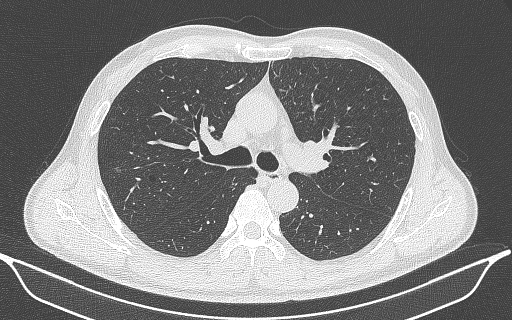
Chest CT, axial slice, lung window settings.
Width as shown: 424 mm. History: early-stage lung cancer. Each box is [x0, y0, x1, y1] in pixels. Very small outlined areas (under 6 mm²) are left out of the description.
There is a nodule in the right lung, surrounded by aerated lung, measuring about 10 by 7 mm on this slice. The tumor is larger on the slices below. Position: [117, 165, 127, 172].